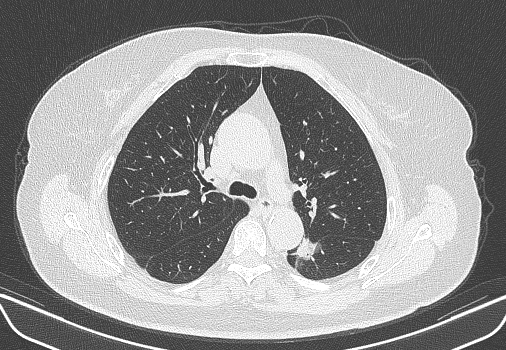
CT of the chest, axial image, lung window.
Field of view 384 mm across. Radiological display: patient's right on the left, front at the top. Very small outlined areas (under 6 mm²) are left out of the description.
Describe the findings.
There is a solid nodule within the left lung, posteriorly, measuring about 2.1 x 1.8 cm on this slice. Suspicious for primary lung cancer.